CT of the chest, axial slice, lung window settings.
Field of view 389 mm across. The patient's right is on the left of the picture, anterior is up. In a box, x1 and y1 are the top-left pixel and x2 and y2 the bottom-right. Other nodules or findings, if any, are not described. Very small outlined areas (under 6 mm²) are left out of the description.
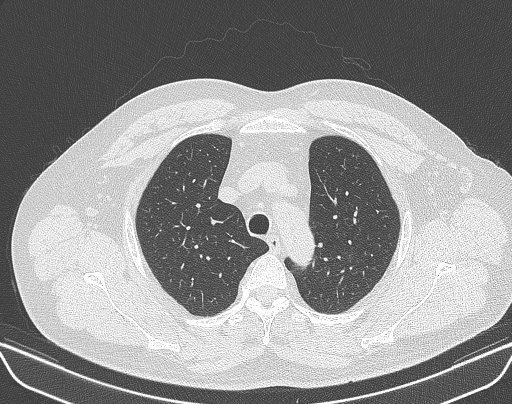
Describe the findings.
This slice shows a nodule in the upper left lung, surrounded by aerated lung, about 6 by 5 mm. The tumor is larger on the slices above.
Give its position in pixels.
Position: x1=347 y1=252 x2=353 y2=259.